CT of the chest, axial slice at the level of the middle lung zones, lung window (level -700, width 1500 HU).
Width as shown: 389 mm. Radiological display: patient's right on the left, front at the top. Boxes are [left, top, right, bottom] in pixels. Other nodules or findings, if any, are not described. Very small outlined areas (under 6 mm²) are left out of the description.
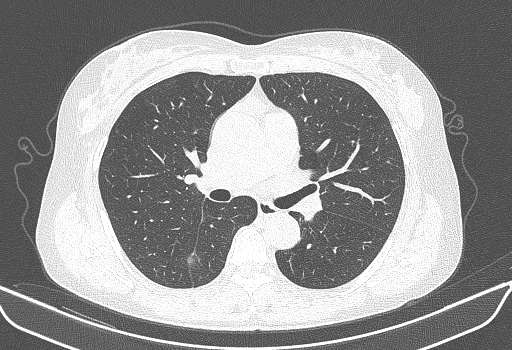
Findings: Lesion in the mid right lung, surrounded by aerated lung, posteriorly, about 8 x 6 mm in this plane. This slice lies near the upper end of the tumor. Position: [186, 254, 193, 263].